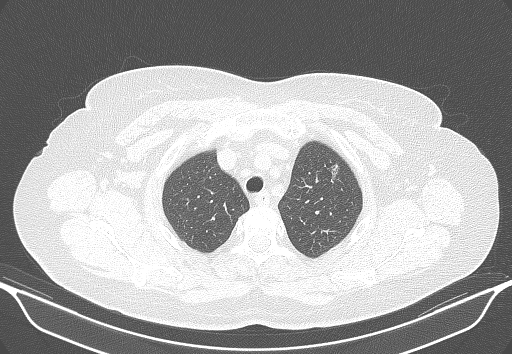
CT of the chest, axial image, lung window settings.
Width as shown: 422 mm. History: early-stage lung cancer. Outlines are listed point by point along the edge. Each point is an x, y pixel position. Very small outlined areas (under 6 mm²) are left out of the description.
Description: There is a nodule in the upper left lung, surrounded by aerated lung, toward the front, measuring about 1.4 x 1.0 cm on this slice. Its edge follows 333,164 339,165 338,178 334,179 331,178 330,176 332,172 330,167.
IMPRESSION: This is the known early-stage lung cancer.